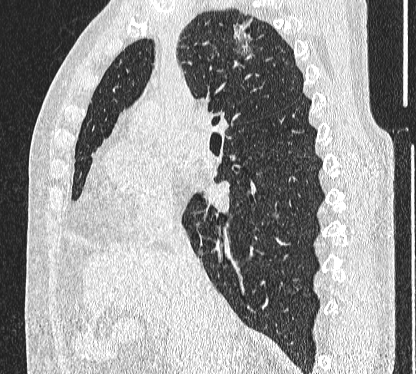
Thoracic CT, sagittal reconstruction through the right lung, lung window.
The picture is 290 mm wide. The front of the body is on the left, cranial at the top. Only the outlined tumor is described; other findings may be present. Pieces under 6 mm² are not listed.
On this image: This plane shows a lesion in the upper right lung, about 27 by 16 mm.
IMPRESSION: Concerning for primary lung cancer.